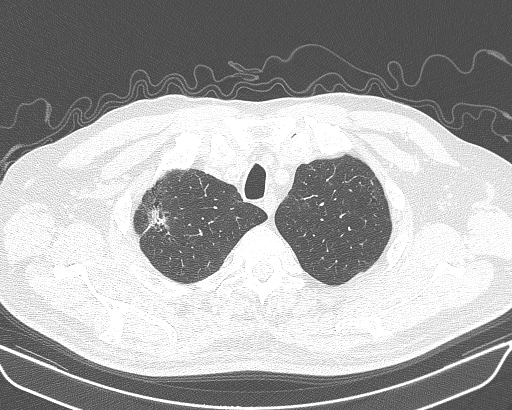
Thoracic CT, axial image through the upper lungs, lung window settings.
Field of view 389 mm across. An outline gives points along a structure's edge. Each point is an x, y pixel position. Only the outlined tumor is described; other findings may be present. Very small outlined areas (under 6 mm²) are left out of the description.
Findings: There is a nodule within the upper right lung, with aerated lung around it, measuring about 24 x 19 mm on this slice. Its outline runs through (153, 208) (159, 208) (168, 214) (168, 223) (171, 229) (171, 232) (169, 234) (163, 231) (153, 231) (147, 227) (149, 222) (147, 213) (149, 210).
Impression: Primary lung cancer should be considered.